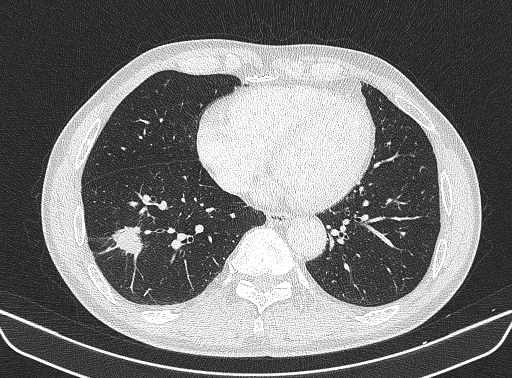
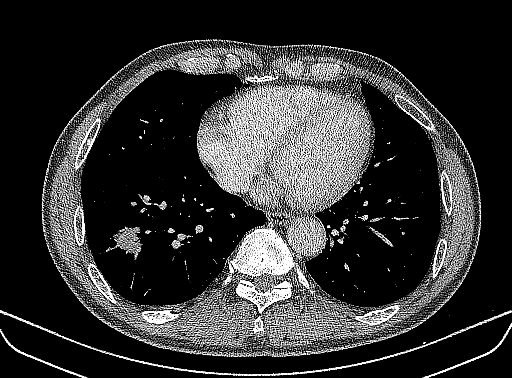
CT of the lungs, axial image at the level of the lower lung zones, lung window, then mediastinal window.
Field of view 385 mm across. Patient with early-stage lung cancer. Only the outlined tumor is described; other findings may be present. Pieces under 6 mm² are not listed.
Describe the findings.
This slice shows a solid nodule within the lower right lung, with aerated lung around it, toward the back, about 2.5 x 2.3 cm. This is the known early-stage lung cancer.
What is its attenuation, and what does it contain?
It has a median attenuation of about 40 HU.